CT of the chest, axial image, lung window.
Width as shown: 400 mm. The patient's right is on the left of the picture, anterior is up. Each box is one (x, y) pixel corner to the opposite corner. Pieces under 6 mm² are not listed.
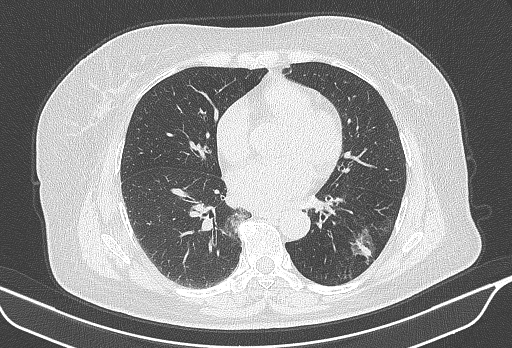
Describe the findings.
Lesion in the lower left lung, surrounded by aerated lung, posteriorly, about 23 x 22 mm in this plane. Concerning for primary lung cancer.
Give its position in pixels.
Its bounding box is (350, 229) to (376, 257).